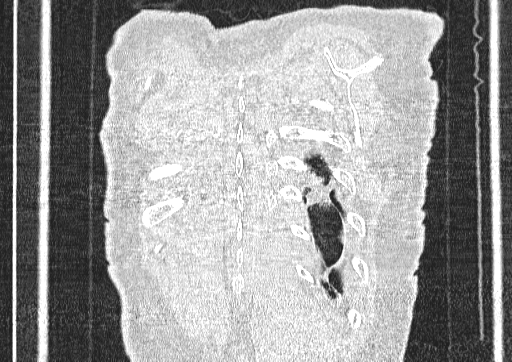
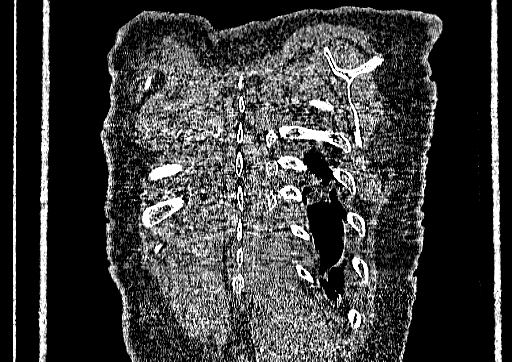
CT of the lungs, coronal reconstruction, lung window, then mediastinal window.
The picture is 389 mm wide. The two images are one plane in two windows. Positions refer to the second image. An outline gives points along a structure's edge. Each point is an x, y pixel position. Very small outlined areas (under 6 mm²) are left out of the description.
There is a lesion in the left lung, measuring about 26 x 16 mm on this plane. This plane passes near the tumor's edge. Its edge follows (317, 178) (322, 179) (321, 185) (326, 188) (328, 191) (327, 200) (330, 204) (330, 207) (327, 208) (326, 210) (323, 210) (320, 203) (310, 202) (309, 200) (309, 190) (310, 188) (314, 186) (313, 182).